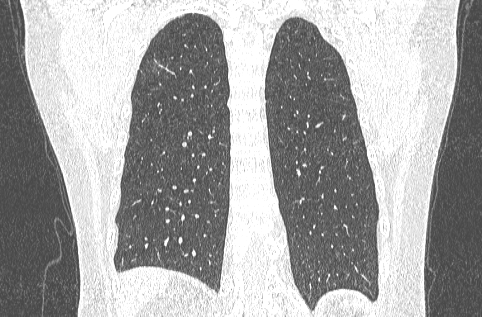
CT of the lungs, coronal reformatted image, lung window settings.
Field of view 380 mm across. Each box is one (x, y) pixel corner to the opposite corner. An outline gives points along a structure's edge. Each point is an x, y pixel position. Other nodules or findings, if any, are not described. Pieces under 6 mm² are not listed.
- Findings: The outlined tumor is cut in two separate parts on this plane. The tumor lies within the upper right lung, with aerated lung around it. Part 1 measures about 13 x 10 mm. Part 2 measures about 5 x 4 mm. Only the margin of the tumor lies in this plane.
- Position: Part 1. Its edge follows 157,60 162,60 165,70 160,71 158,74 155,74 154,67 157,65. Part 2. Its bounding box is (149, 66) to (152, 71).